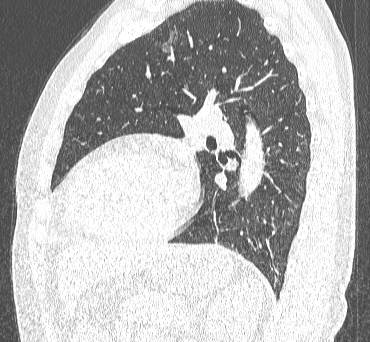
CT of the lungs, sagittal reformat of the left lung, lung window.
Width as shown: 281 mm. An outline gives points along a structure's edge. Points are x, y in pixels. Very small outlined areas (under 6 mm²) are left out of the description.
On this image: Nodule in the upper left lung, surrounded by aerated lung, anteriorly, about 22 by 20 mm in this plane. Outline: (173, 28) (176, 30) (179, 40) (174, 42) (175, 45) (174, 53) (170, 54) (168, 52) (165, 54) (161, 49) (159, 48) (157, 49) (156, 46) (152, 44) (152, 41) (154, 39) (156, 43) (158, 39) (160, 41) (163, 39) (166, 42) (168, 40) (168, 33).
Summary: Primary lung cancer should be considered.